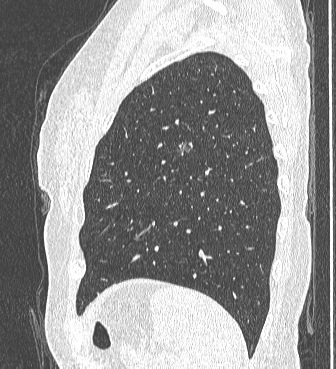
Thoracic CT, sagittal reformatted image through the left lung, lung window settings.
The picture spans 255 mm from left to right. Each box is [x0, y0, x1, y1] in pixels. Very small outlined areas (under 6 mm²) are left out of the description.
There is a pure ground-glass nodule in the mid left lung, surrounded by aerated lung, measuring about 14 by 12 mm on this plane. Position: [176, 140, 190, 153]. Concerning for primary lung cancer.